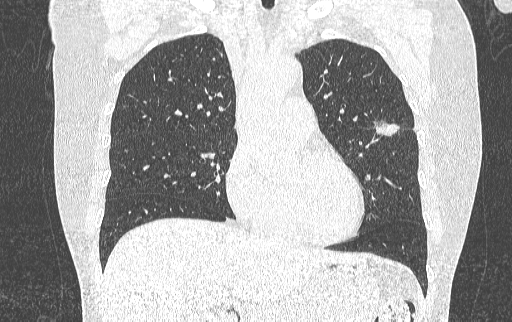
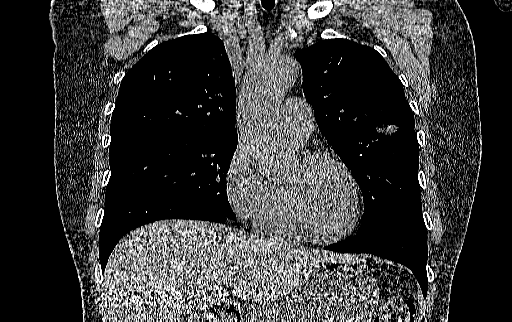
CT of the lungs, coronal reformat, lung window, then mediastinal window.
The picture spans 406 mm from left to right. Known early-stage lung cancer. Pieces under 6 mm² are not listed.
- Findings: A lesion is seen within the mid left lung, with aerated lung around it; it measures about 22 by 15 mm here.
- Impression: In keeping with the known early-stage lung cancer.